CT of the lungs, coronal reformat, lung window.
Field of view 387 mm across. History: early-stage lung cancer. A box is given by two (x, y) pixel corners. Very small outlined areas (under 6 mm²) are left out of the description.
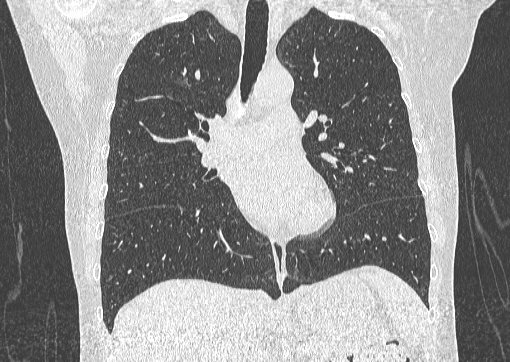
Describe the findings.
Nodule within the upper right lung, with aerated lung around it, about 12 x 8 mm in this plane. This plane passes near the tumor's edge.
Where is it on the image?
Its bounding box is (177, 78)-(189, 87).